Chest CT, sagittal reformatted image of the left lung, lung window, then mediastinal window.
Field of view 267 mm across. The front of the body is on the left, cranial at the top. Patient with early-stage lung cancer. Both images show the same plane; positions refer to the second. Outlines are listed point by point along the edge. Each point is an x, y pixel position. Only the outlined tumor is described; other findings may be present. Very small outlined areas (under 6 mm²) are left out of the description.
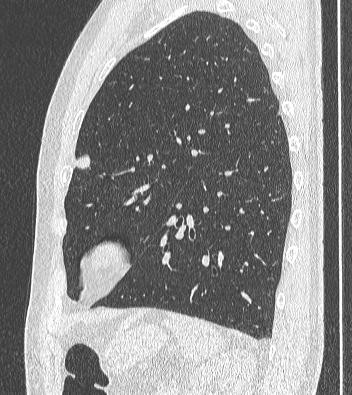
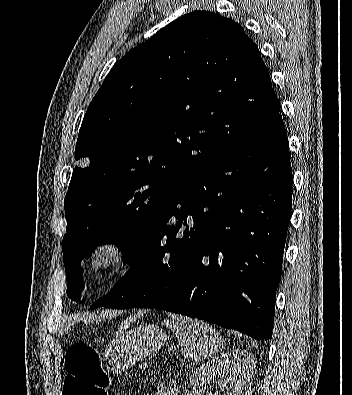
This plane shows a nodule in the mid left lung, toward the front, about 1.7 x 1.3 cm. Its edge follows (84, 154) (90, 155) (89, 174) (87, 173) (85, 175) (83, 174) (82, 169) (80, 170) (77, 166) (75, 166) (75, 161) (77, 160) (77, 158) (82, 157). In keeping with the known early-stage lung cancer.